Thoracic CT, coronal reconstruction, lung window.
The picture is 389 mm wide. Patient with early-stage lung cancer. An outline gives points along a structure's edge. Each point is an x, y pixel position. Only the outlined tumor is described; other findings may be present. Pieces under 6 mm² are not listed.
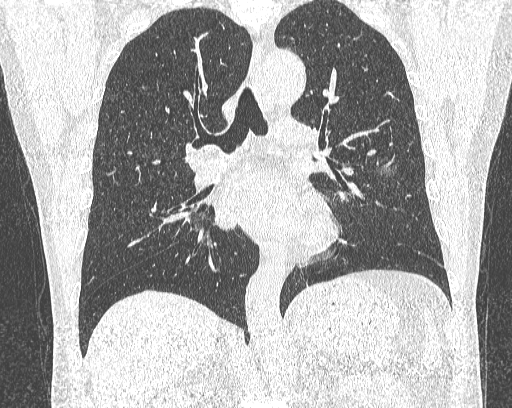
This plane shows a pure ground-glass nodule in the mid left lung, surrounded by aerated lung, about 1.6 x 1.4 cm. Its outline runs through (384, 163) (385, 165) (387, 163) (390, 163) (391, 165) (394, 165) (396, 167) (397, 170) (392, 179) (379, 177) (378, 167) (380, 167). In keeping with the known early-stage lung cancer.